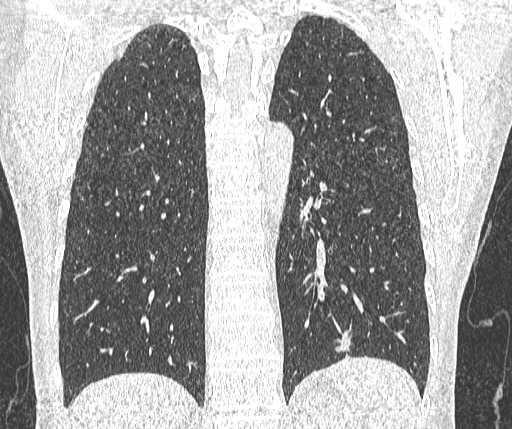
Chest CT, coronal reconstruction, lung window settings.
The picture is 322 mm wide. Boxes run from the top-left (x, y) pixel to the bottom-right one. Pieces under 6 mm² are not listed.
Findings: This plane shows a solid nodule in the lower left lung, surrounded by aerated lung, about 1.4 x 1.0 cm. Its bounding box is (337, 332) to (350, 350).
Summary: Primary lung cancer should be considered.